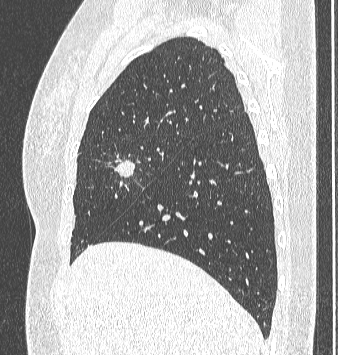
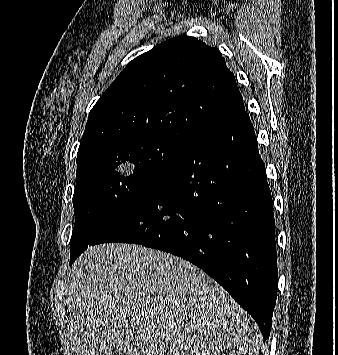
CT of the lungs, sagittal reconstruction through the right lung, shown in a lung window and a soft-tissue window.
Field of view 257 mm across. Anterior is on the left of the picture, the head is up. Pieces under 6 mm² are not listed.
Solid nodule in the mid right lung, surrounded by aerated lung, anteriorly, about 1.7 x 1.6 cm in this plane. Primary lung cancer should be considered.